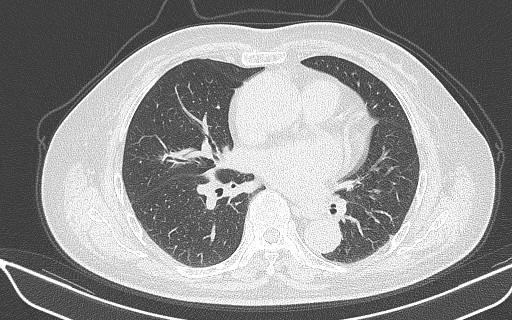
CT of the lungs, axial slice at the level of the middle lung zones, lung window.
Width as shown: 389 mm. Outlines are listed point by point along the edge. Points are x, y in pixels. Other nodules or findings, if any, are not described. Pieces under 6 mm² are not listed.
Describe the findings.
There is a nodule within the mid right lung, with aerated lung around it, measuring about 25 x 17 mm on this slice. Primary lung cancer should be considered.
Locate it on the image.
Outline: (182, 149) (186, 151) (184, 156) (187, 157) (189, 161) (188, 164) (186, 165) (179, 164) (172, 168) (167, 163) (163, 162) (162, 159) (158, 155) (160, 152) (173, 150) (178, 156) (181, 156) (182, 155) (177, 152).